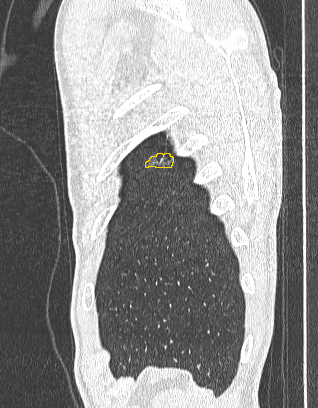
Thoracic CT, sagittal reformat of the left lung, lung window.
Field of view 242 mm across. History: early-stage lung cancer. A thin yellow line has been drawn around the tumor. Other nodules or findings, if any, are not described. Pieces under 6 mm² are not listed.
- Findings: There is a ground-glass nodule in the mid left lung, surrounded by aerated lung, measuring about 2.1 x 1.2 cm on this plane.
- Impression: This is the known early-stage lung cancer.